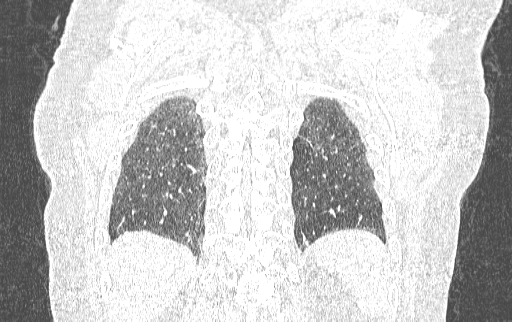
CT of the chest, coronal reformatted image, lung window (level -700, width 1500 HU).
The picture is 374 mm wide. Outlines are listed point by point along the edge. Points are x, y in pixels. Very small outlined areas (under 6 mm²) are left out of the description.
- Findings: This plane shows a nodule in the left lung, surrounded by aerated lung, about 8 by 7 mm. This plane passes near the tumor's edge.
- Position: Its outline runs through 314,146 321,146 319,155 316,154 316,151 314,150.